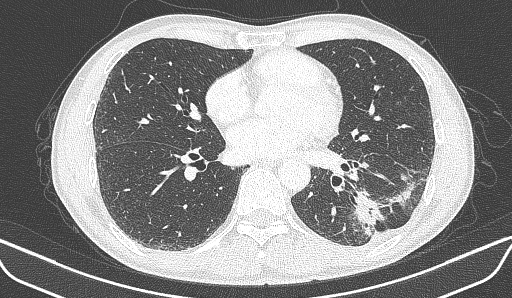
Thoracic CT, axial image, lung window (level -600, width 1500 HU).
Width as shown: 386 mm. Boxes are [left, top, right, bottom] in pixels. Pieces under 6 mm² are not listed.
A mass is seen within the left lung, with aerated lung around it, toward the back; it measures about 32 by 23 mm here. Location on the image: [355, 189, 385, 228]. Primary lung cancer should be considered.